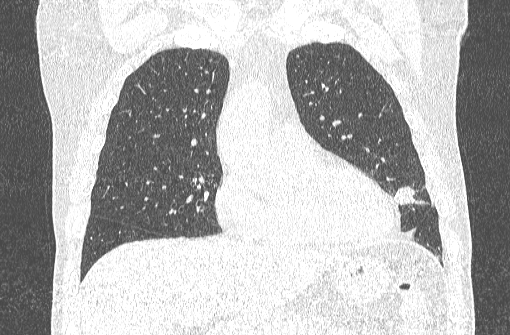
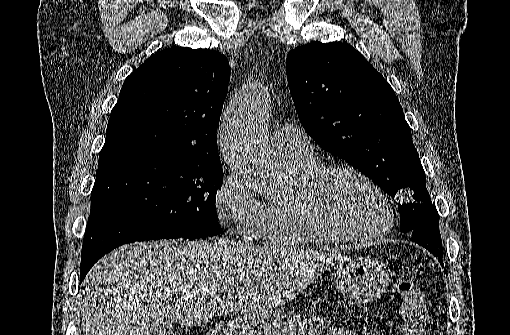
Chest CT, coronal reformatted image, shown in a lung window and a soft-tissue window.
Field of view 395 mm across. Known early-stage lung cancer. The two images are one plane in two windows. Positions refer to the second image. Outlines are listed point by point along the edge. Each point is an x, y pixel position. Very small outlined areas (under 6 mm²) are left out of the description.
- Findings: Solid nodule in the lower left lung, about 21 by 17 mm in this plane.
- Position: Its outline runs through (402, 184) (412, 184) (413, 201) (410, 201) (408, 204) (396, 205) (394, 196) (395, 191) (398, 189) (398, 187) (401, 187).
- Impression: This is the known early-stage lung cancer.